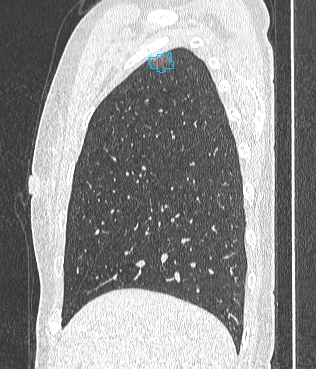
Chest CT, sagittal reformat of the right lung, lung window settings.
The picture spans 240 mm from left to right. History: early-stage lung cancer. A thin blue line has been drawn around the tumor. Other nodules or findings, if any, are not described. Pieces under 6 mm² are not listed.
A nodule is seen in the upper right lung; it measures about 19 by 16 mm here. In keeping with the known early-stage lung cancer.